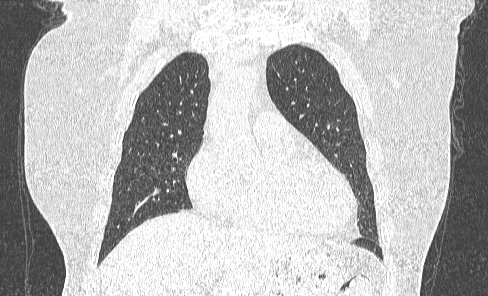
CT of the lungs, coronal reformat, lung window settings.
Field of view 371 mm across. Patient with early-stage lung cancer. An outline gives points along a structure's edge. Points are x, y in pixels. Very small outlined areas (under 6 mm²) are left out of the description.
FINDINGS: Nodule within the mid left lung, with aerated lung around it, about 17 by 8 mm in this plane. Its outline runs through 328,118 331,121 334,121 338,125 342,124 343,128 334,129 332,127 329,127 327,124 324,127 323,122 326,121.
Conclusion: This is the known early-stage lung cancer.